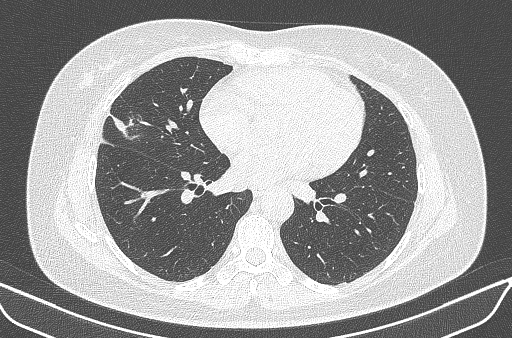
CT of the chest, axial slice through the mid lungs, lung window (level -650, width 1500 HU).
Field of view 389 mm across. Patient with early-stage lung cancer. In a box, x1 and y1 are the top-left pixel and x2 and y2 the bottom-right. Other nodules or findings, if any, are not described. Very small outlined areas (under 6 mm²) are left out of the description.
Findings: A nodule is seen within the mid right lung, with aerated lung around it, anteriorly; it measures about 16 x 12 mm here. It lies within x1=119 y1=117 x2=136 y2=132.
IMPRESSION: In keeping with the known early-stage lung cancer.